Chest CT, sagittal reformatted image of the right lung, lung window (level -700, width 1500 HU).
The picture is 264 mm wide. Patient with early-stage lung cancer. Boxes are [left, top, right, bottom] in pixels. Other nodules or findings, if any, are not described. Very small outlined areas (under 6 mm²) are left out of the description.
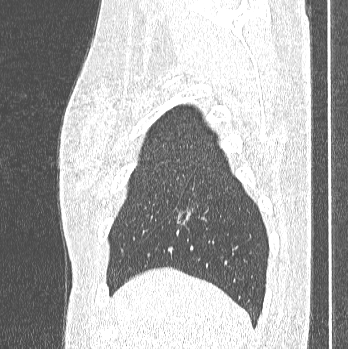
On this image: Nodule within the lower right lung, with aerated lung around it, about 1.9 x 1.2 cm in this plane. Location on the image: [176, 207, 193, 227].
Impression: In keeping with the known early-stage lung cancer.